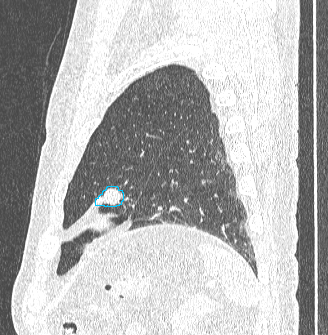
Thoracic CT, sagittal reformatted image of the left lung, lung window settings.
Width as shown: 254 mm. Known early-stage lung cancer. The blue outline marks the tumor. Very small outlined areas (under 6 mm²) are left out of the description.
- Findings: Solid nodule within the lower left lung, with aerated lung around it, anteriorly, about 23 by 16 mm in this plane.
- Impression: In keeping with the known early-stage lung cancer.